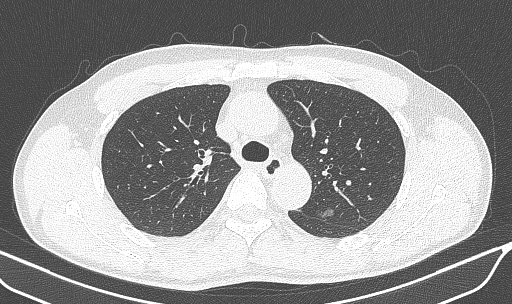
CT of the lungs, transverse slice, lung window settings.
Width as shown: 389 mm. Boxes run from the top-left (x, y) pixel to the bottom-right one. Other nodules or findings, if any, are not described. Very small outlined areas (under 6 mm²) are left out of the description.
Description: Ground-glass nodule in the left lung, surrounded by aerated lung, toward the back, about 15 by 12 mm in this plane. Location on the image: (317, 208) to (335, 222).
IMPRESSION: Suspicious for primary lung cancer.